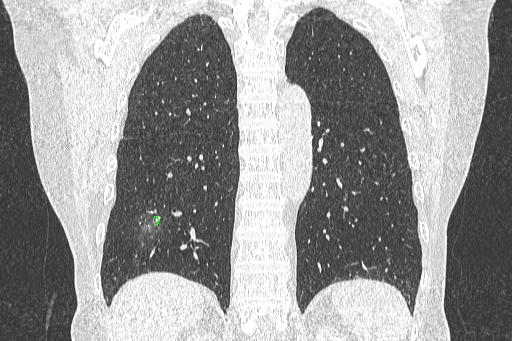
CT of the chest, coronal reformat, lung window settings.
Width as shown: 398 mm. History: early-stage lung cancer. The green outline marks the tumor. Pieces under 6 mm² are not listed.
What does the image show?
This plane shows a nodule in the lower right lung, surrounded by aerated lung, about 6 by 4 mm. Only the margin of the tumor lies in this plane.